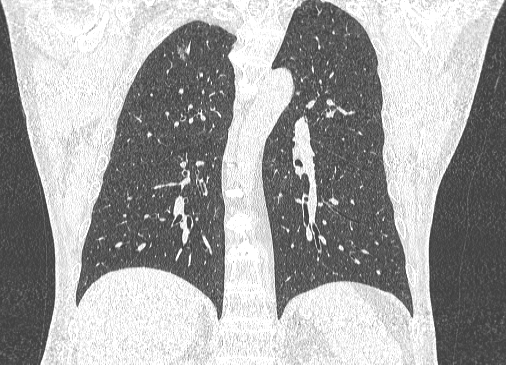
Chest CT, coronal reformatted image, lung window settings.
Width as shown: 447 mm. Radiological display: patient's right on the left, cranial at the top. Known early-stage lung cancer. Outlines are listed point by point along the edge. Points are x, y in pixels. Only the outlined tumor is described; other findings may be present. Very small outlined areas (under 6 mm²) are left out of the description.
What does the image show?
A nodule is seen within the upper right lung, with aerated lung around it; it measures about 15 x 13 mm here. This is the known early-stage lung cancer.
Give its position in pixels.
Outline: 182,43 185,43 186,47 191,50 191,52 189,55 186,56 185,59 182,59 179,55 179,52 177,51 177,46.